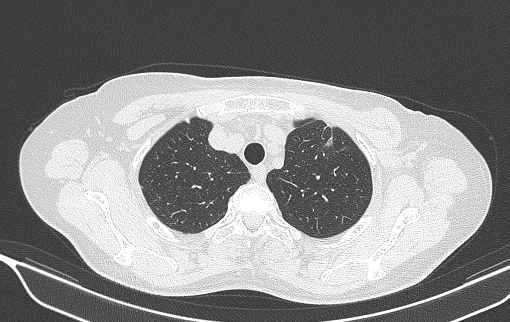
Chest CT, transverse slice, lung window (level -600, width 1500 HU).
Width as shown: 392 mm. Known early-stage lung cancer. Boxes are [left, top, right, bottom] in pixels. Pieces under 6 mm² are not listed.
A nodule is seen within the upper left lung, with aerated lung around it, anteriorly; it measures about 11 by 9 mm here. This slice lies near the upper end of the tumor. It lies within [322, 138, 334, 150].